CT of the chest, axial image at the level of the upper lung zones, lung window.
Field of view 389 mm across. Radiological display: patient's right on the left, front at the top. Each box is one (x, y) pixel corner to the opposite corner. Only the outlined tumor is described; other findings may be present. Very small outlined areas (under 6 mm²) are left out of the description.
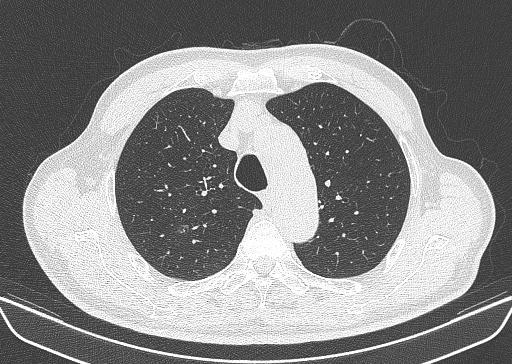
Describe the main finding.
Nodule in the upper right lung, surrounded by aerated lung, toward the back, about 5 by 5 mm in this plane. This slice lies near the upper end of the tumor.
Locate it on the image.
Location on the image: (182, 225) to (187, 230).